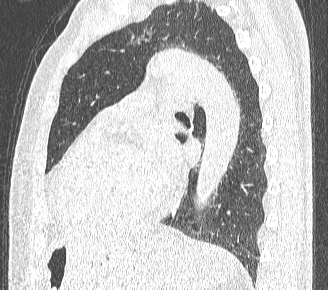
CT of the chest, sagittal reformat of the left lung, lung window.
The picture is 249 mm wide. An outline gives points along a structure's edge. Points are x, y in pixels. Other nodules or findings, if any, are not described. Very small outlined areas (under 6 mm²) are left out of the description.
There is a nodule in the upper left lung, surrounded by aerated lung, measuring about 23 x 14 mm on this plane. Outline: 148,28 154,29 152,42 147,41 144,44 141,41 138,42 136,45 129,44 128,42 129,39 136,37 140,29. Suspicious for primary lung cancer.